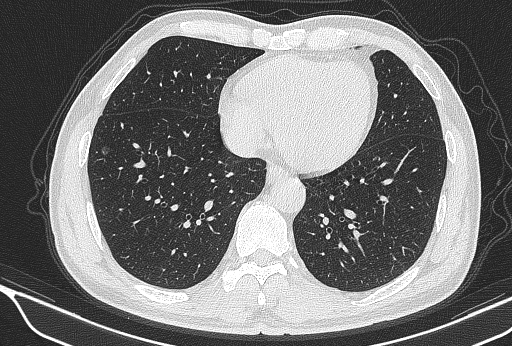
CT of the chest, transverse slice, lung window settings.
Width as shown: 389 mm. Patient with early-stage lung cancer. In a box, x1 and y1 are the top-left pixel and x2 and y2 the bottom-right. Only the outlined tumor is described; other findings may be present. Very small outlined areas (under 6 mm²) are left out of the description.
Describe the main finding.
A nodule is seen in the lower left lung, surrounded by aerated lung; it measures about 10 x 7 mm here. The tumor is larger on the slices above.
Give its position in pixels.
It lies within x1=374 y1=157 x2=385 y2=166.